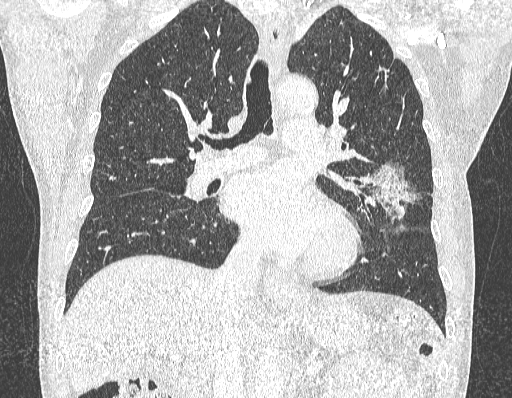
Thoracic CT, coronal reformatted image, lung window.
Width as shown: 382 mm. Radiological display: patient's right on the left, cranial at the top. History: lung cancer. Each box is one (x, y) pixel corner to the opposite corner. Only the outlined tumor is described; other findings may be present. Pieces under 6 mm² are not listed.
{"findings": "Mass within the left lung, with aerated lung around it, about 4.6 x 4.4 cm in this plane.", "position": "(359, 161) to (416, 221).", "impression": "This is the known lung cancer."}